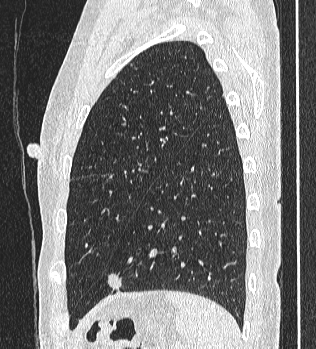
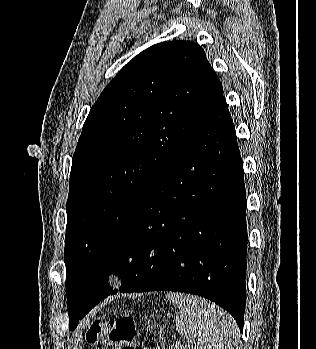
CT of the lungs, sagittal reformat of the left lung, shown in a lung window and a soft-tissue window.
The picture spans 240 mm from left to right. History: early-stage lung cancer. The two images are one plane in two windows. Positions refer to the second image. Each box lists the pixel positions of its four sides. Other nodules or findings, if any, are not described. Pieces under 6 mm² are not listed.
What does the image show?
A solid nodule is seen within the lower left lung, with aerated lung around it, toward the front; it measures about 15 by 13 mm here. This is the known early-stage lung cancer.
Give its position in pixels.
Location on the image: left=105, top=274, right=121, bottom=289.